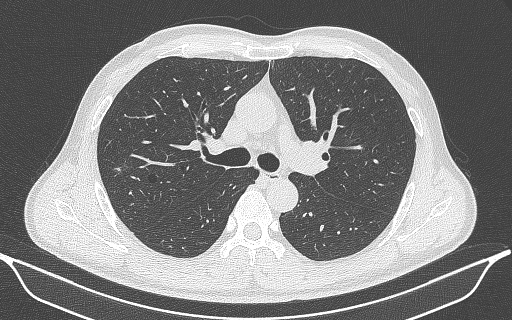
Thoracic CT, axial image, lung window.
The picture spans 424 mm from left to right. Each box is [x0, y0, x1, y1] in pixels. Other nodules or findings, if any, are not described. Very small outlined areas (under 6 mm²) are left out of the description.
On this image: This slice shows a nodule within the right lung, with aerated lung around it, about 1.5 x 1.0 cm. Position: [114, 164, 128, 179].
IMPRESSION: Concerning for primary lung cancer.